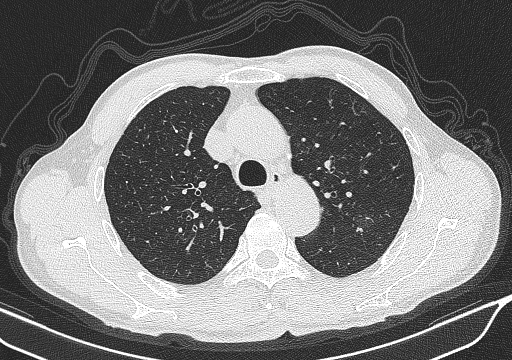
Chest CT, 4 axial slices from top to bottom, lung window.
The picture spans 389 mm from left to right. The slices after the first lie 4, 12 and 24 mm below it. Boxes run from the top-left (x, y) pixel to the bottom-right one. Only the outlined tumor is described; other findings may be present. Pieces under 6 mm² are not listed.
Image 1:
The outlined tumor is cut in two separate parts on this slice. The tumor lies within the upper left lung, with aerated lung around it. Part 1 measures about 19 x 15 mm. Part 2 measures about 5 x 5 mm. Part 1. It lies within (351, 216) to (375, 231). Part 2. Its bounding box is (378, 216) to (383, 222).
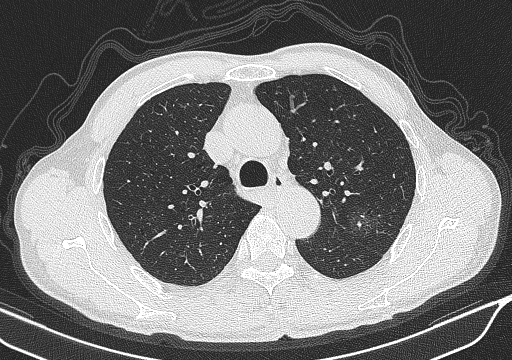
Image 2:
A lesion is seen in the left lung, surrounded by aerated lung; it measures about 27 by 16 mm here.
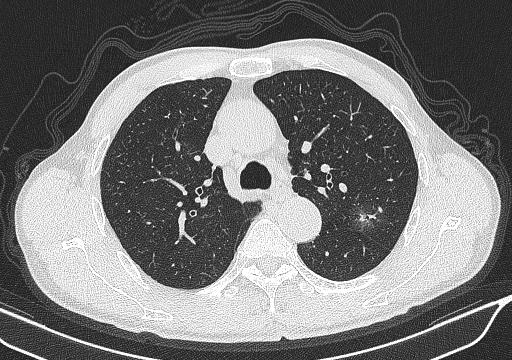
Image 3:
At this level it is about 33 x 22 mm.
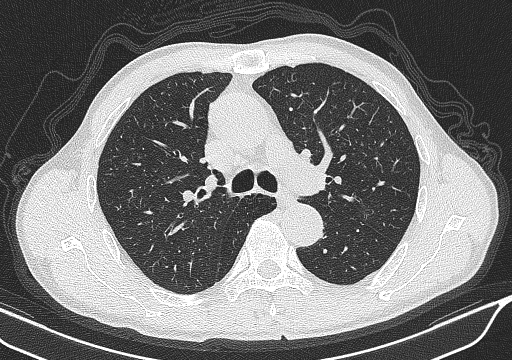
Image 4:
This slice shows a lesion within the mid left lung, with aerated lung around it, about 10 x 7 mm. This slice lies near the lower end of the tumor. Location on the image: (361, 211) to (373, 219).
Summary: Mass measuring 3.3 x 2.2 cm on its widest slice and 31 mm from top to bottom, volume about 7.3 mL. Primary lung cancer should be considered.